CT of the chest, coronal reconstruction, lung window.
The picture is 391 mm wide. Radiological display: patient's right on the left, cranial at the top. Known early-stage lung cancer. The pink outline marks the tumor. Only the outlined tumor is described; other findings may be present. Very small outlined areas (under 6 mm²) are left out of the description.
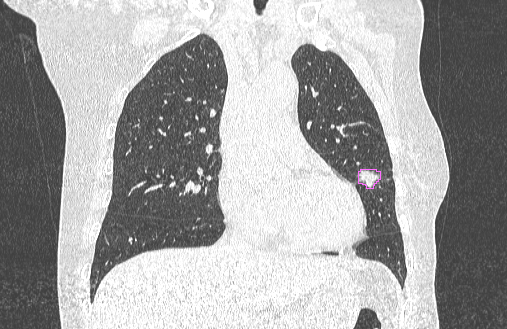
On this image: A solid nodule is seen in the left lung, surrounded by aerated lung; it measures about 1.8 x 1.6 cm here.
Conclusion: In keeping with the known early-stage lung cancer.